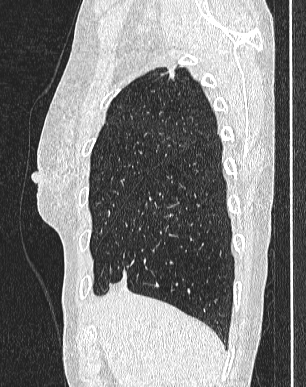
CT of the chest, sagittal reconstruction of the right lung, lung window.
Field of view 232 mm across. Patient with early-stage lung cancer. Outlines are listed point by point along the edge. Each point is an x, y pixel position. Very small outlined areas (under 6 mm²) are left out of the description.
{"findings": "Two separate areas of tumor are outlined on this plane. The tumor lies within the upper right lung. Part 1 measures about 14 by 7 mm. Part 2 measures about 4 x 4 mm.", "position": "Part 1. Its outline runs through 171,64 174,68 174,78 172,81 169,81 167,70. Part 2. Its outline runs through 160,72 163,72 163,75 160,75.", "impression": "In keeping with the known early-stage lung cancer."}